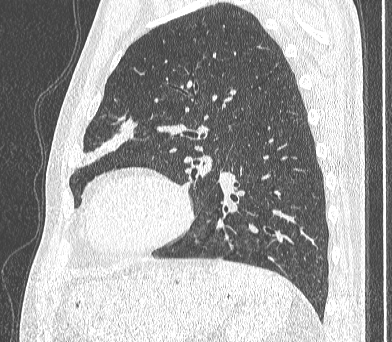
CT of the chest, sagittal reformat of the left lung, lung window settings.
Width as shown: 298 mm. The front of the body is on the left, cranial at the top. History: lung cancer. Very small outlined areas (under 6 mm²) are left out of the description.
Description: This plane shows a solid nodule in the mid left lung, surrounded by aerated lung, toward the front, about 55 by 15 mm.
IMPRESSION: In keeping with the known lung cancer.